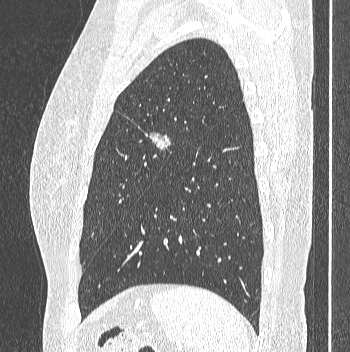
Thoracic CT, sagittal reformat of the left lung, lung window settings.
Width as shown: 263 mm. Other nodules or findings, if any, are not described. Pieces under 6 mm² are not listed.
On this image: Solid nodule within the mid left lung, with aerated lung around it, about 19 x 15 mm in this plane.
Conclusion: Concerning for primary lung cancer.